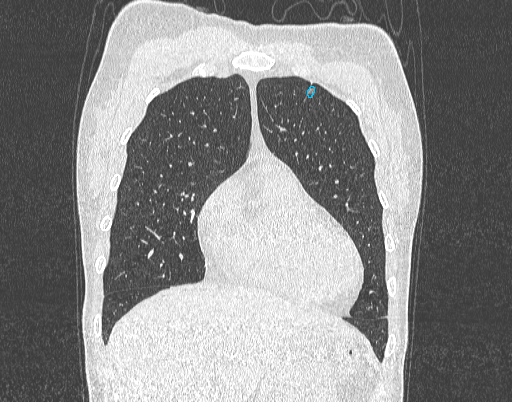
Thoracic CT, coronal reconstruction, lung window settings.
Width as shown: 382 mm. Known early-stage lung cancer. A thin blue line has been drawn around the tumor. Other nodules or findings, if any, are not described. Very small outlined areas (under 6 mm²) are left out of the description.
Findings: This plane shows a nodule within the upper left lung, with aerated lung around it, about 8 by 4 mm. Only the margin of the tumor lies in this plane.